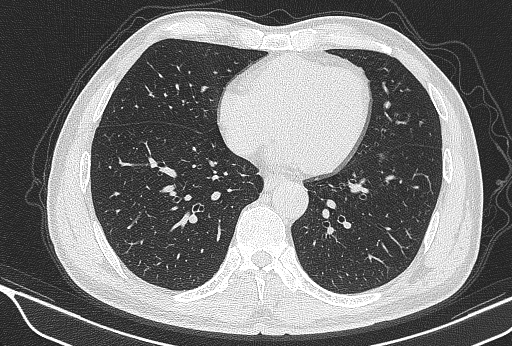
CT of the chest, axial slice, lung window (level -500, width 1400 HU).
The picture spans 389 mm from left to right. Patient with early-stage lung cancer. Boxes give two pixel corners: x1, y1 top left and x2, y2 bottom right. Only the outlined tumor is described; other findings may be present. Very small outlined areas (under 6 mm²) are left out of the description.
- Findings: This slice shows a nodule within the lower left lung, with aerated lung around it, about 11 by 7 mm.
- Position: It lies within x1=378 y1=153 x2=391 y2=161.
- Impression: This is the known early-stage lung cancer.